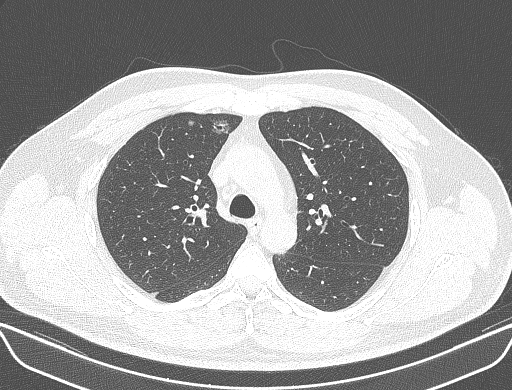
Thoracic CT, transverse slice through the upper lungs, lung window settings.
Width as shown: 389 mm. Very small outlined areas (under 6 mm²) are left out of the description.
Findings: Nodule within the upper right lung, toward the front, about 15 by 12 mm in this plane.
Summary: Suspicious for primary lung cancer.